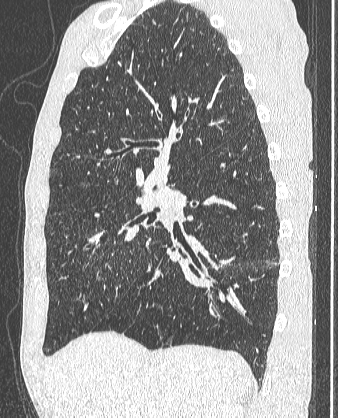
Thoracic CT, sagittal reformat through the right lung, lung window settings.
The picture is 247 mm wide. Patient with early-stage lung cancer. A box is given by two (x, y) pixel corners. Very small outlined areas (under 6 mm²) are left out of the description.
Description: There is a lesion in the lower right lung, surrounded by aerated lung, toward the back, measuring about 16 x 12 mm on this plane. Location on the image: (212, 259)-(232, 274).
IMPRESSION: This is the known early-stage lung cancer.